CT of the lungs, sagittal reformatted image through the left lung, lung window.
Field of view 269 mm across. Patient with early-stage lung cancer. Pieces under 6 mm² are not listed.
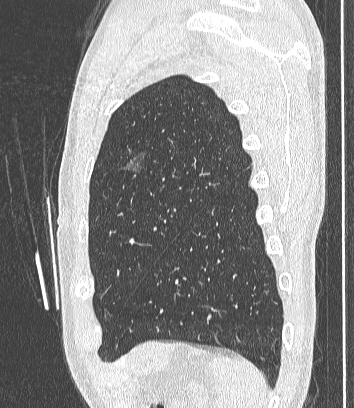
{"findings": "Nodule within the mid left lung, with aerated lung around it, about 18 x 14 mm in this plane.", "impression": "This is the known early-stage lung cancer."}